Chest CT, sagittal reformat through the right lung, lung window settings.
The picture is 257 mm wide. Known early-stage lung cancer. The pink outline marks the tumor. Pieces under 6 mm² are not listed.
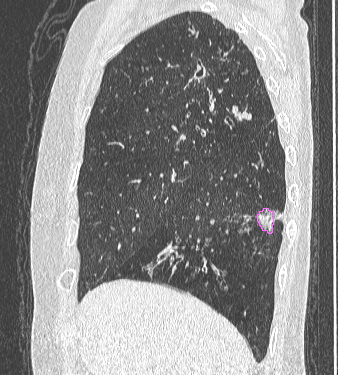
Findings: A nodule is seen in the lower right lung, surrounded by aerated lung, toward the back; it measures about 19 x 12 mm here.
Conclusion: This is the known early-stage lung cancer.